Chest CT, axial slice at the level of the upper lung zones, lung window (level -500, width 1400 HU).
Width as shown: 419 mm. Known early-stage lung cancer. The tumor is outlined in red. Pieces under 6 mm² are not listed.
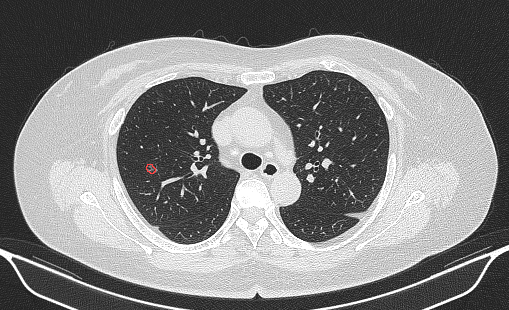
Nodule within the upper right lung, with aerated lung around it, about 8 x 6 mm in this plane. In keeping with the known early-stage lung cancer.